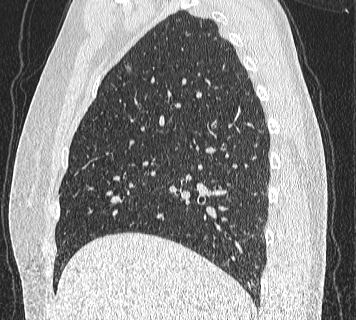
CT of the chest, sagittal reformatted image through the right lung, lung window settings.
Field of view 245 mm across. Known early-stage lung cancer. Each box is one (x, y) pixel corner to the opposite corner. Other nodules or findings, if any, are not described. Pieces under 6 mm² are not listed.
A nodule is seen in the upper right lung, surrounded by aerated lung, toward the front; it measures about 9 by 5 mm here. This plane passes near the tumor's edge. Location on the image: (124, 61) to (130, 73).